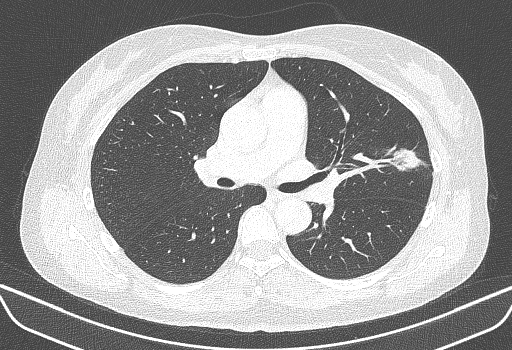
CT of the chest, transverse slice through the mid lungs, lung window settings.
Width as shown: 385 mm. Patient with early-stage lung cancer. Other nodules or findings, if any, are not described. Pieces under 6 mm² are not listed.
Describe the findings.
A solid nodule is seen within the mid left lung, with aerated lung around it; it measures about 23 x 19 mm here. This is the known early-stage lung cancer.